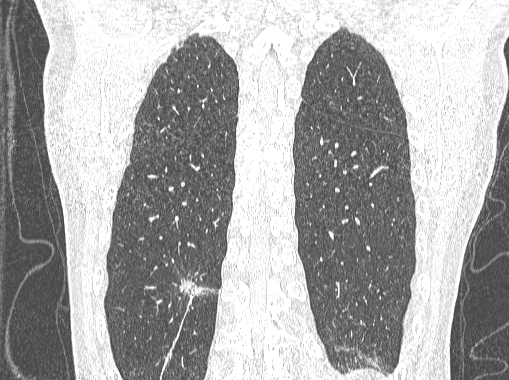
Thoracic CT, coronal reformatted image, lung window settings.
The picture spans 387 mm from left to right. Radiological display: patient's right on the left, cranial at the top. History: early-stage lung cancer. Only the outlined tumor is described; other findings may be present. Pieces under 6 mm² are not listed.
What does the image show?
There is a nodule in the lower right lung, surrounded by aerated lung, measuring about 2.1 x 1.6 cm on this plane. In keeping with the known early-stage lung cancer.